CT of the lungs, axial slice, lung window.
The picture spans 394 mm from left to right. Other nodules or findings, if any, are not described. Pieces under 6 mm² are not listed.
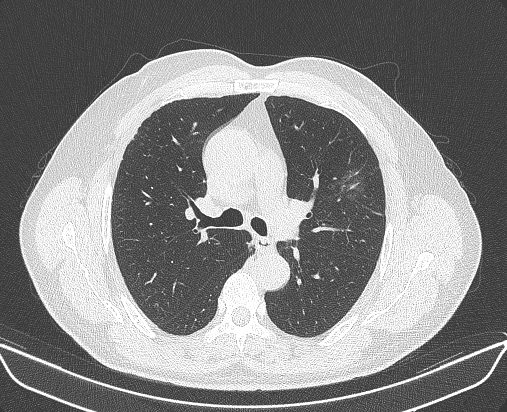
{"findings": "There is a lesion in the left lung, surrounded by aerated lung, measuring about 27 x 21 mm on this slice.", "impression": "Concerning for primary lung cancer."}